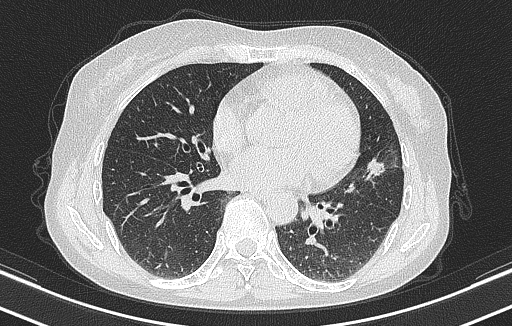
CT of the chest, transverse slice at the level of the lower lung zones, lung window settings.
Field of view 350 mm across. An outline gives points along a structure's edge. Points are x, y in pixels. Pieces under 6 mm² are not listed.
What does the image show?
There is a solid nodule within the lower left lung, with aerated lung around it, measuring about 14 x 12 mm on this slice. Concerning for primary lung cancer.
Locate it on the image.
Its outline runs through (375, 158) (377, 160) (380, 160) (384, 167) (382, 168) (382, 173) (379, 175) (370, 176) (366, 167) (368, 162) (372, 161).